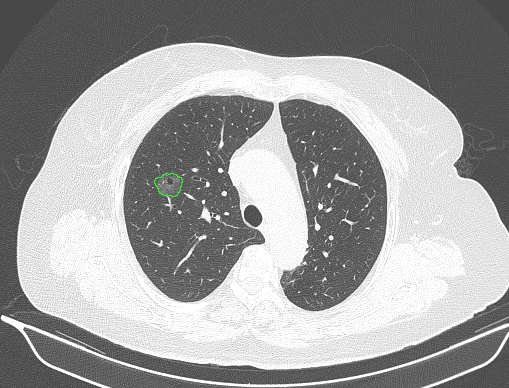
Chest CT, axial image at the level of the upper lung zones, lung window (level -700, width 1500 HU).
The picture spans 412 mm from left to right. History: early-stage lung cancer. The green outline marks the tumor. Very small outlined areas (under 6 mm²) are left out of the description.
A ground-glass nodule is seen within the upper right lung, with aerated lung around it; it measures about 22 by 18 mm here. This is the known early-stage lung cancer.